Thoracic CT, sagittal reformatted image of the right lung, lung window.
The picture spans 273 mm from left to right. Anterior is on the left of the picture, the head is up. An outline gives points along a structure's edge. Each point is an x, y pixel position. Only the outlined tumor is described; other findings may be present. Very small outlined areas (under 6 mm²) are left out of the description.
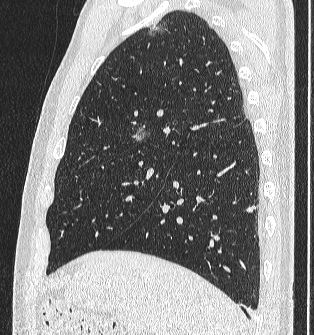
FINDINGS: A nodule is seen within the upper right lung, anteriorly; it measures about 21 by 12 mm here. This plane passes near the tumor's edge. Outline: 164,21 167,21 167,23 166,27 164,28 163,31 160,31 157,34 152,36 148,34 147,26 151,26 154,23 163,23.